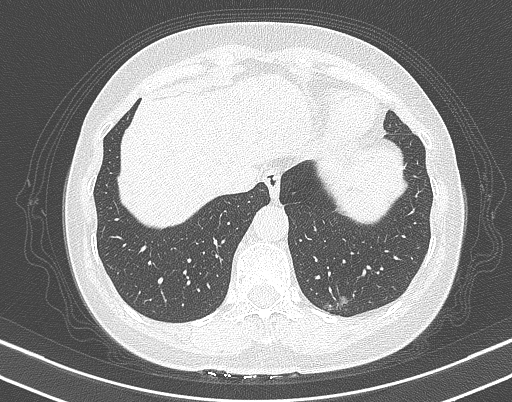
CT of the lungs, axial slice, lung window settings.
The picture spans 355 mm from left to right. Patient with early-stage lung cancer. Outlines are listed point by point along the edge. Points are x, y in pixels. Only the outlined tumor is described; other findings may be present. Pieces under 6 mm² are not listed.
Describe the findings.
Nodule within the lower left lung, posteriorly, about 17 x 10 mm in this plane. In keeping with the known early-stage lung cancer.
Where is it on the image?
Outline: (342, 296) (345, 296) (348, 299) (348, 306) (345, 310) (335, 309) (333, 311) (330, 311) (327, 309) (327, 306) (333, 306) (336, 300) (340, 301).